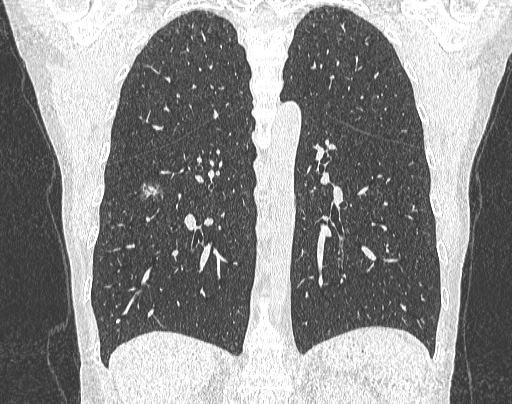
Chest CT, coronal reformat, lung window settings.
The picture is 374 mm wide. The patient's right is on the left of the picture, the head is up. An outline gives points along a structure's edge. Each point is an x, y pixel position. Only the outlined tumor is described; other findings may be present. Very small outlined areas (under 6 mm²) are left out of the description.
Description: Nodule within the mid right lung, with aerated lung around it, about 1.9 x 1.7 cm in this plane. Its outline runs through (154, 182) (159, 183) (161, 185) (162, 193) (160, 198) (157, 200) (157, 202) (143, 202) (140, 196) (142, 186) (151, 186) (152, 183).
Summary: Concerning for primary lung cancer.